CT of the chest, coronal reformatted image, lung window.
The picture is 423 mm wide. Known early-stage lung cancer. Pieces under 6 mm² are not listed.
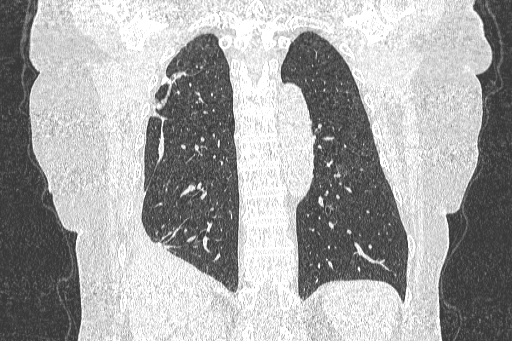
- Findings: This plane shows a nodule within the left lung, with aerated lung around it, about 1.7 x 1.6 cm.
- Impression: This is the known early-stage lung cancer.